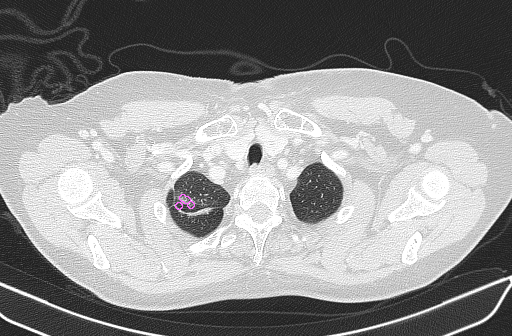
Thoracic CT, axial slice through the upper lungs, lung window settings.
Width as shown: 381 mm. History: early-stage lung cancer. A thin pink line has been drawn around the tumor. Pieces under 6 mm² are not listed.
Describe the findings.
Three separate areas of tumor are outlined on this slice. The tumor lies within the upper right lung, with aerated lung around it. Part 1 measures about 8 x 5 mm. Part 2 measures about 4 by 4 mm. Part 3 measures about 4 by 4 mm. The tumor is larger on the slices below.